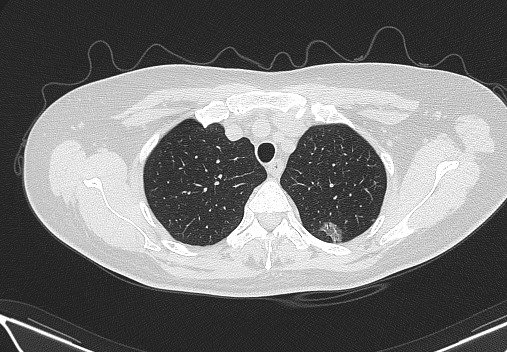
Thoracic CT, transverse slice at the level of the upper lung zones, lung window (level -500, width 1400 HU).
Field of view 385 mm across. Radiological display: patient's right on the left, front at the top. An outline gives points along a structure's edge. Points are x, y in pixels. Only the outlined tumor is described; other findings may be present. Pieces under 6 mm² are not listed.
FINDINGS: There is a nodule within the upper left lung, toward the back, measuring about 20 by 13 mm on this slice. Its outline runs through 324,221 328,223 331,222 337,226 341,225 345,231 344,235 339,240 326,236 321,232 321,226.
Conclusion: Primary lung cancer should be considered.